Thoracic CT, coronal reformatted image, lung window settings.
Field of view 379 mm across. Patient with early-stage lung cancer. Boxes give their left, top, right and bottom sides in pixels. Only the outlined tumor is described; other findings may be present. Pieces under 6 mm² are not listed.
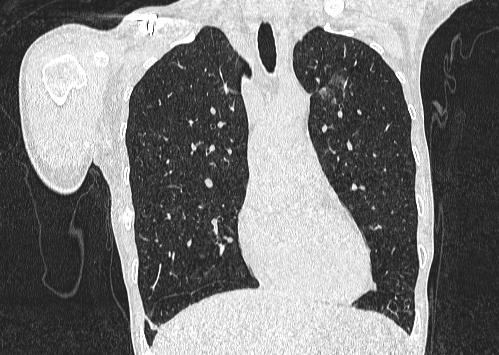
The outlined tumor is cut in two separate parts on this plane. The tumor lies in the upper left lung, surrounded by aerated lung. Part 1 measures about 15 x 10 mm. Part 2 measures about 10 x 9 mm. Part 1. It lies within left=329, top=75, right=346, bottom=87. Part 2. Location on the image: left=320, top=86, right=331, bottom=96. In keeping with the known early-stage lung cancer.